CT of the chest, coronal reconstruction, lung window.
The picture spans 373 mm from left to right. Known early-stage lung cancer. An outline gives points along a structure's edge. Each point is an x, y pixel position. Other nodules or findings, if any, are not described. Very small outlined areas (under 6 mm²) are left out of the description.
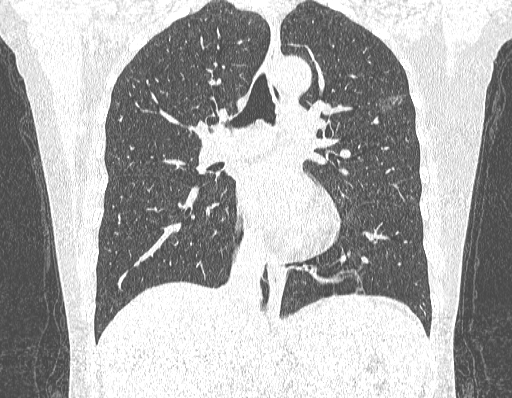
- Findings: There is a lesion within the upper left lung, with aerated lung around it, measuring about 14 x 13 mm on this plane. Only the margin of the tumor lies in this plane.
- Position: Its outline runs through 389,95 392,95 394,97 396,95 399,95 400,96 399,105 391,105 389,109 387,109 385,96.